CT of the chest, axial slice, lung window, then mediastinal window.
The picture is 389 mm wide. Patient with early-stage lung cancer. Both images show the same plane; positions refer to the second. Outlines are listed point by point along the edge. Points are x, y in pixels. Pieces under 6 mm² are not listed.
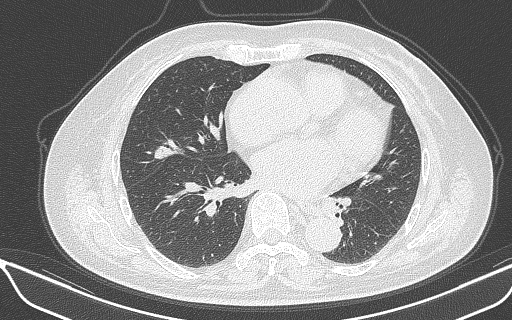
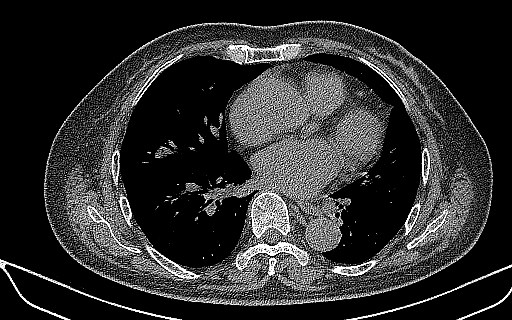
This slice shows a nodule within the right lung, with aerated lung around it, about 23 x 18 mm. Outline: 164,140 173,140 178,146 182,148 178,151 180,155 179,156 176,154 172,155 167,159 167,163 164,161 165,159 162,157 155,158 156,148. This is the known early-stage lung cancer.